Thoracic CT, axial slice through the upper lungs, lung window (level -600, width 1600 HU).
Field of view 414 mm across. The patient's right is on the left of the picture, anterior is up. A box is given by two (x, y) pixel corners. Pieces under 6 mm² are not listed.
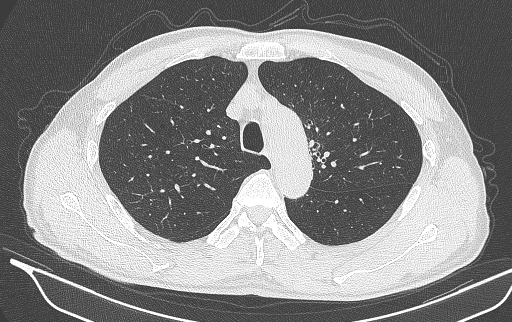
- Findings: Lesion within the upper left lung, about 13 by 10 mm in this plane. This slice lies near the lower end of the tumor.
- Position: (312, 143)-(322, 158).